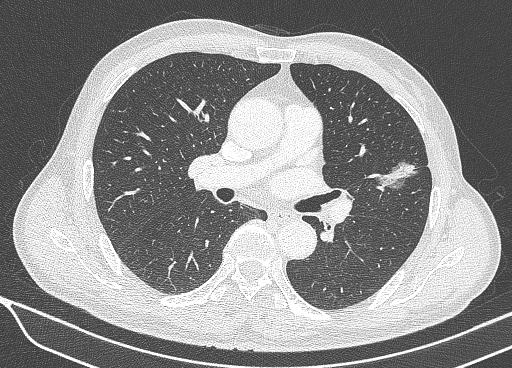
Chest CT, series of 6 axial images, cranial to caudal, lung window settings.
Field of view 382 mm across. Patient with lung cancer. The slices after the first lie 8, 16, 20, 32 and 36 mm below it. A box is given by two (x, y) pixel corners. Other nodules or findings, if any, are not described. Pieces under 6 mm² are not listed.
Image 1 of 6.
There is a mass in the mid left lung, surrounded by aerated lung, measuring about 35 by 19 mm on this slice. Its bounding box is (372, 163)-(417, 190).
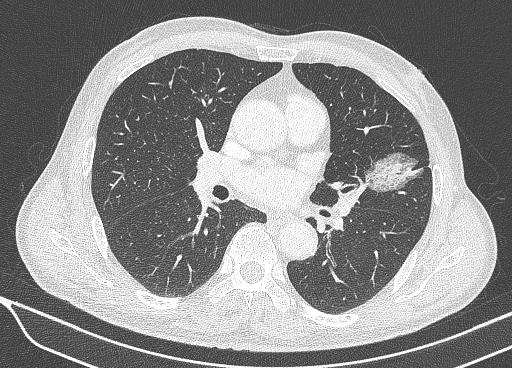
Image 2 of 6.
It measures about 4.4 x 2.9 cm on this slice. It lies within (365, 153)-(422, 193).
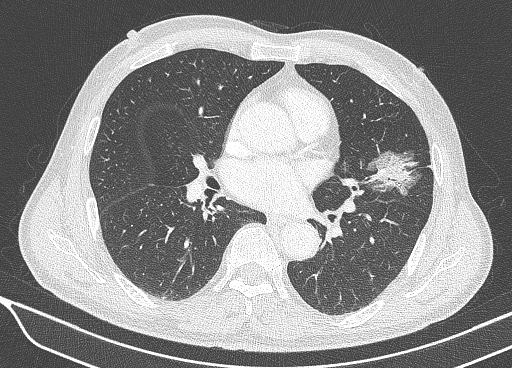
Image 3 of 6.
This slice shows a mass in the left lung, surrounded by aerated lung, about 42 x 36 mm. Its bounding box is (366, 150)-(420, 193).
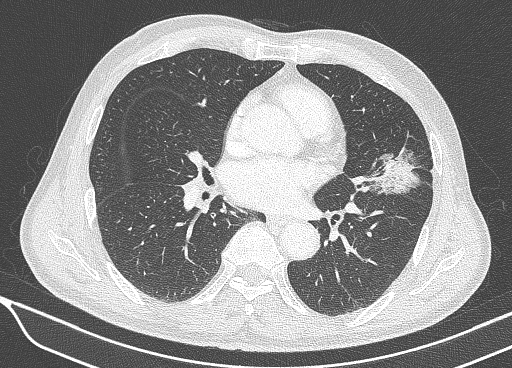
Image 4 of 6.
It measures about 43 by 37 mm on this slice. It lies within (366, 149)-(418, 194).
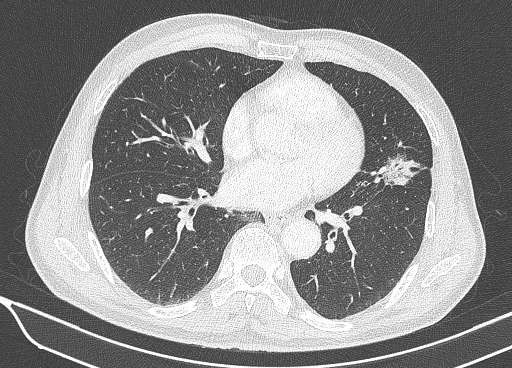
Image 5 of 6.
Mass within the lower left lung, with aerated lung around it, about 36 by 25 mm in this plane. Location on the image: (374, 155)-(420, 188).
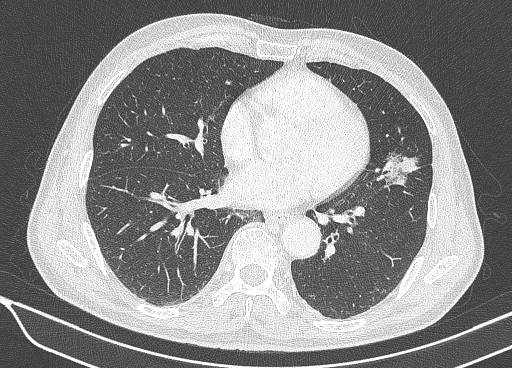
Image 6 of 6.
It measures about 3.1 x 2.3 cm on this slice. Position: (378, 156)-(418, 188).
Summary: Mass measuring 43 by 37 mm on its widest slice and 55 mm from top to bottom, volume about 34 mL. This is the known lung cancer.